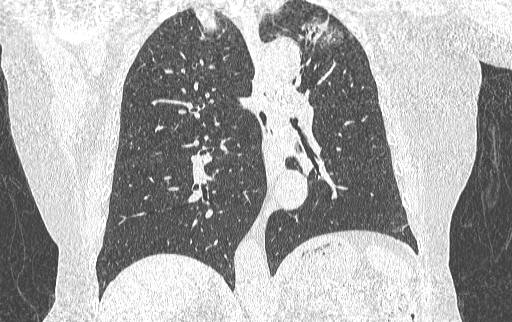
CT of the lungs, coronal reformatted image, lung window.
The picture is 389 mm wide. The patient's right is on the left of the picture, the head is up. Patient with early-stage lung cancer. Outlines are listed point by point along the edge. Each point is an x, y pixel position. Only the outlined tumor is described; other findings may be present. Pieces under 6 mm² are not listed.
Findings: There is a mass in the upper left lung, surrounded by aerated lung, measuring about 34 x 24 mm on this plane. Its outline runs through 312,17 321,22 326,20 329,22 331,28 333,26 337,28 341,32 341,44 339,45 333,44 326,46 322,46 318,44 313,46 308,45 303,37 304,33 302,32 302,25 304,22 308,21.
Conclusion: In keeping with the known early-stage lung cancer.